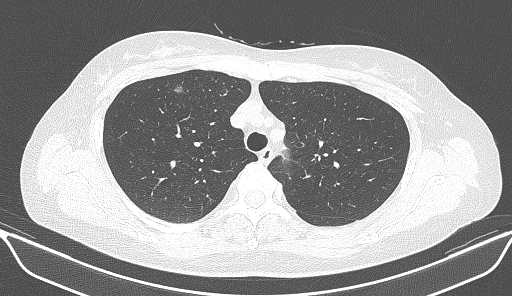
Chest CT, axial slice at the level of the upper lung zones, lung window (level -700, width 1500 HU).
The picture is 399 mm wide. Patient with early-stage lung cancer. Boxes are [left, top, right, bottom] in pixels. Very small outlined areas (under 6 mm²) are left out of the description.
Findings: This slice shows a nodule within the upper right lung, with aerated lung around it, toward the front, about 10 x 8 mm. Its bounding box is [175, 85, 183, 95].
Conclusion: This is the known early-stage lung cancer.